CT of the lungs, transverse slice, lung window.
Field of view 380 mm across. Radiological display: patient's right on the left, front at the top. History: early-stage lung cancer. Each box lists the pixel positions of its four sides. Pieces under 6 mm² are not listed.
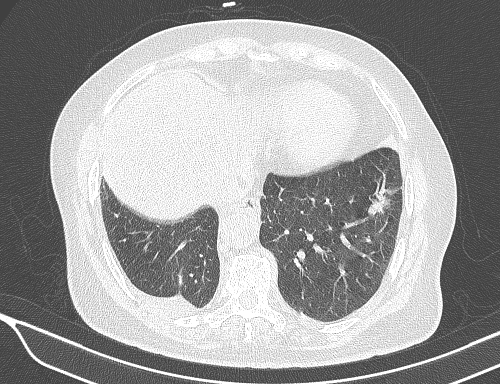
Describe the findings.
This slice shows a solid nodule within the lower left lung, with aerated lung around it, about 23 x 15 mm. In keeping with the known early-stage lung cancer.
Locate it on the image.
It lies within left=369, top=190, right=390, bottom=215.